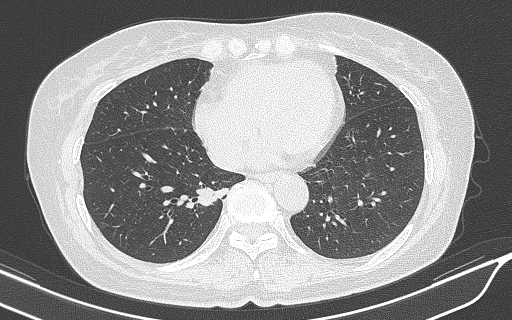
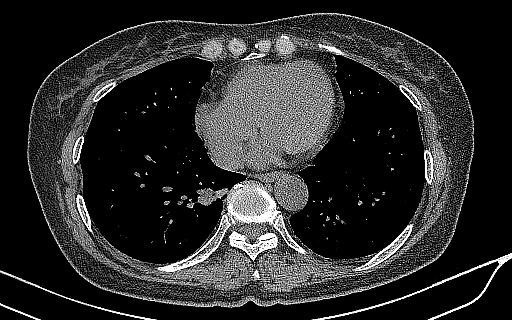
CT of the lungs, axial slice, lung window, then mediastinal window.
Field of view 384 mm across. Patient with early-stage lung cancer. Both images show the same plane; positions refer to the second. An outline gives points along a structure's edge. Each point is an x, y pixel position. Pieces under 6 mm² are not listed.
- Findings: A solid nodule is seen in the lower right lung; it measures about 25 x 16 mm here.
- Appearance: It has a median CT number of about 20 HU.
- Position: 201,187 203,188 209,187 211,189 224,187 227,188 227,193 222,196 222,199 220,201 216,200 213,204 206,206 198,202 199,196 196,193 196,190.
- Impression: This is the known early-stage lung cancer.